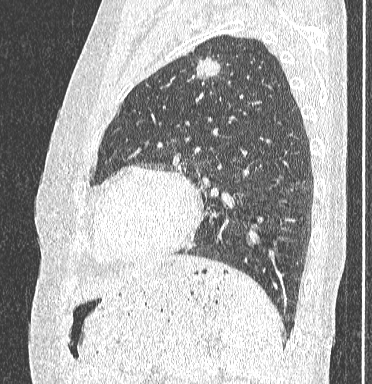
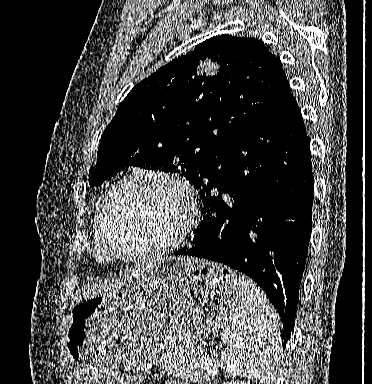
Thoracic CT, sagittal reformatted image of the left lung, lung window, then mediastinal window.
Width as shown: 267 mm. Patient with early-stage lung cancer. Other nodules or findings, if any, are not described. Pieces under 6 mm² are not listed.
{"findings": "This plane shows a solid nodule within the upper left lung, with aerated lung around it, about 22 by 19 mm.", "impression": "This is the known early-stage lung cancer."}